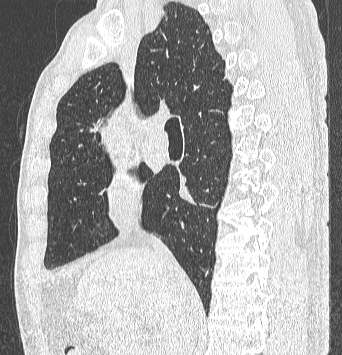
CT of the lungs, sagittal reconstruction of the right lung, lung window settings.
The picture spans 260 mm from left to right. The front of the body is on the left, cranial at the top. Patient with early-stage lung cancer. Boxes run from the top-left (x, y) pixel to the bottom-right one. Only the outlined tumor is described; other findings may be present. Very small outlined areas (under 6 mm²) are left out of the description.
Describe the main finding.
A nodule is seen in the mid right lung, anteriorly; it measures about 1.8 x 1.3 cm here. In keeping with the known early-stage lung cancer.
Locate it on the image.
Location on the image: (86, 120) to (101, 142).